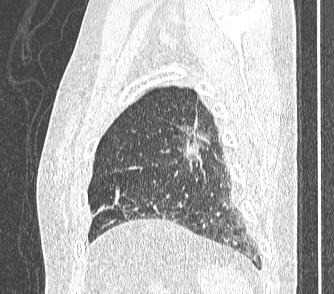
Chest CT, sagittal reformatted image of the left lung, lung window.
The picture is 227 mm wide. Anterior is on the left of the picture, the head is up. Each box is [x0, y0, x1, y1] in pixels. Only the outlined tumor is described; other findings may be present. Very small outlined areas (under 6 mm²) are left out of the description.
- Findings: There is a nodule in the mid left lung, surrounded by aerated lung, measuring about 32 x 21 mm on this plane.
- Position: [179, 119, 207, 164].
- Impression: Primary lung cancer should be considered.